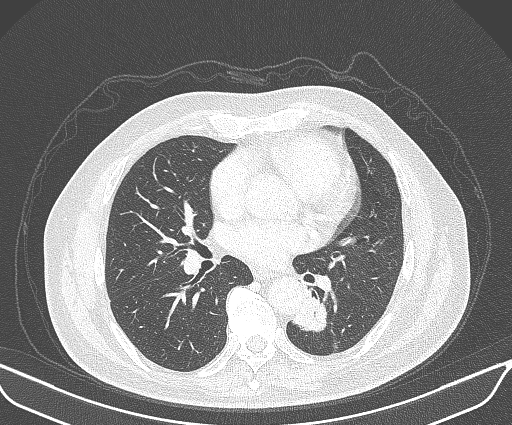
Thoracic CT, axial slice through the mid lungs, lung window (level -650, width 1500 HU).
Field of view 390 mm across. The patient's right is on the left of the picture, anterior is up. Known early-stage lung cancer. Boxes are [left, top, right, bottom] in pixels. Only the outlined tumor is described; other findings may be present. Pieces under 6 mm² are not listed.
Description: Solid lesion in the mid left lung, posteriorly, about 26 by 26 mm in this plane. It lies within [294, 298, 326, 331].
IMPRESSION: This is the known early-stage lung cancer.